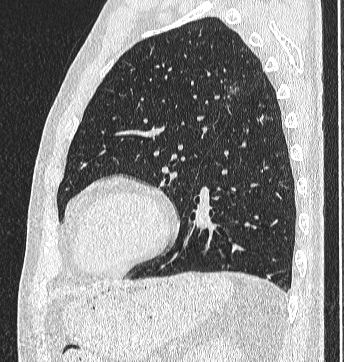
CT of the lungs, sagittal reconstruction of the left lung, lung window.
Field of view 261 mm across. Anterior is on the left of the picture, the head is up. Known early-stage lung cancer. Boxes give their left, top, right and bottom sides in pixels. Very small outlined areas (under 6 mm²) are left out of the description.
FINDINGS: Nodule in the upper left lung, surrounded by aerated lung, posteriorly, about 10 by 8 mm in this plane. Only the margin of the tumor lies in this plane. Position: left=227, top=84, right=235, bottom=94.